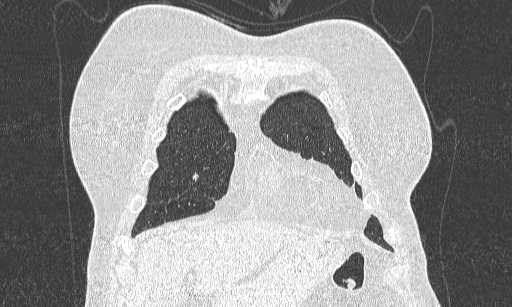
Chest CT, coronal reformatted image, lung window (level -600, width 1500 HU).
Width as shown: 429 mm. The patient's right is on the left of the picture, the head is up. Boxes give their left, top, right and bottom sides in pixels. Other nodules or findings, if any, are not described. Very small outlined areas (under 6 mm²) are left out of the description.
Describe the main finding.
This plane shows a nodule in the lower right lung, surrounded by aerated lung, about 8 x 7 mm. Primary lung cancer should be considered.
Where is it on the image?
It lies within left=191, top=171, right=198, bottom=179.